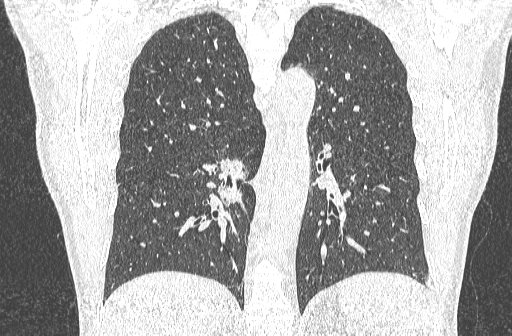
Thoracic CT, coronal reconstruction, lung window (level -650, width 1500 HU).
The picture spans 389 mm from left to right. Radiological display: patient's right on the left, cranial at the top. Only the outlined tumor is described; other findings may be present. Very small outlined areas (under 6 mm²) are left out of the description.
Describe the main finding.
There is a nodule within the right lung, measuring about 38 by 27 mm on this plane. Suspicious for primary lung cancer.